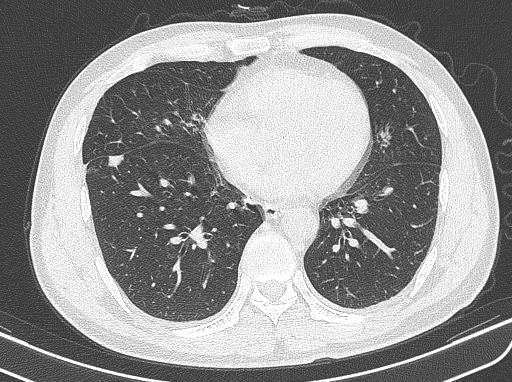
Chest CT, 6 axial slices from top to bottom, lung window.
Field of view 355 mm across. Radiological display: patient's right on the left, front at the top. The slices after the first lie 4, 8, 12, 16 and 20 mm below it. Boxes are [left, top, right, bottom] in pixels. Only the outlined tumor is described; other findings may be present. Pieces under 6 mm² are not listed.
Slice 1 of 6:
A nodule is seen within the lower right lung, with aerated lung around it; it measures about 14 x 10 mm here. This slice lies near the upper end of the tumor. It lies within [108, 154, 125, 167].
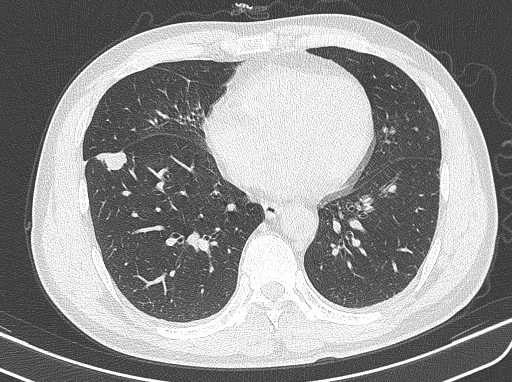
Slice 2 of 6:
At this level it is about 22 by 15 mm. It lies within [96, 151, 126, 170].
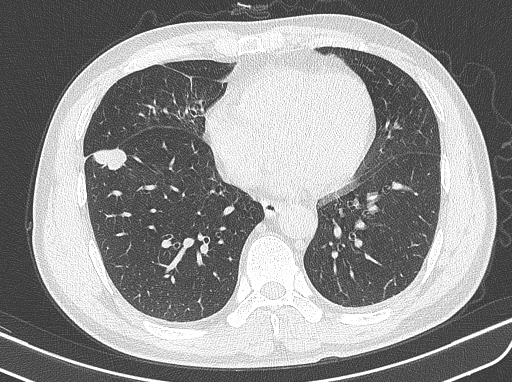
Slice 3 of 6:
It measures about 24 by 16 mm on this slice. Its bounding box is [94, 148, 127, 169].
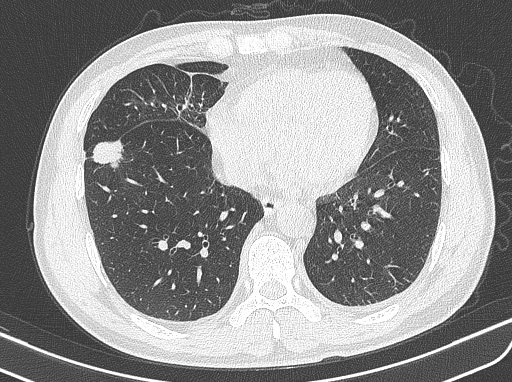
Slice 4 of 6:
It measures about 23 x 22 mm on this slice. Its bounding box is [93, 140, 122, 167].
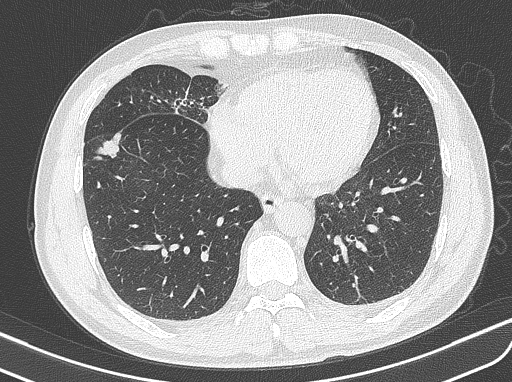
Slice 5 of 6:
At this level it is about 23 x 17 mm. Location on the image: [94, 134, 120, 160].
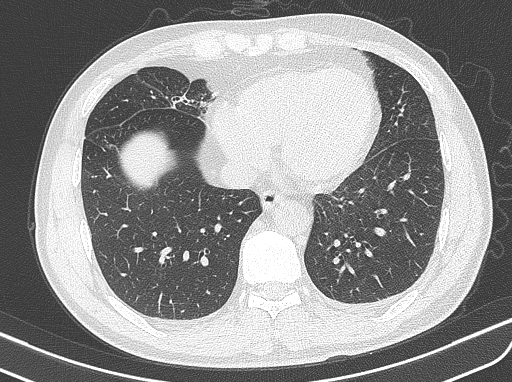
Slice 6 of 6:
The nodule measures about 8 x 7 mm here. This slice lies near the lower end of the tumor. Its bounding box is [106, 143, 115, 152].
Impression: Solid nodule measuring 23 x 22 mm on its widest slice and 25 mm from top to bottom, volume about 4.3 mL. Concerning for primary lung cancer.